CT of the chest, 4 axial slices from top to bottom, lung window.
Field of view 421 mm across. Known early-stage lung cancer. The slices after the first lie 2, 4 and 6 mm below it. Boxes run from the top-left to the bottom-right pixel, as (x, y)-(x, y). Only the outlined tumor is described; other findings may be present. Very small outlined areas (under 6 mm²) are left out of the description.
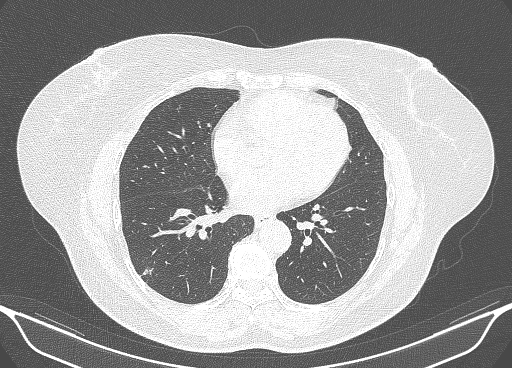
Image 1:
This slice shows a nodule within the right lung, with aerated lung around it, toward the back, about 9 by 8 mm. It lies within (143, 267)-(153, 276).
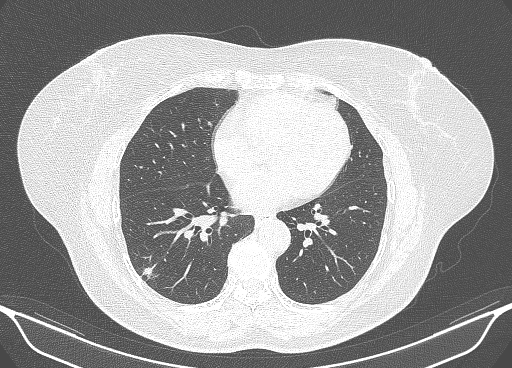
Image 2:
It measures about 12 x 9 mm on this slice. Its bounding box is (143, 267)-(155, 279).
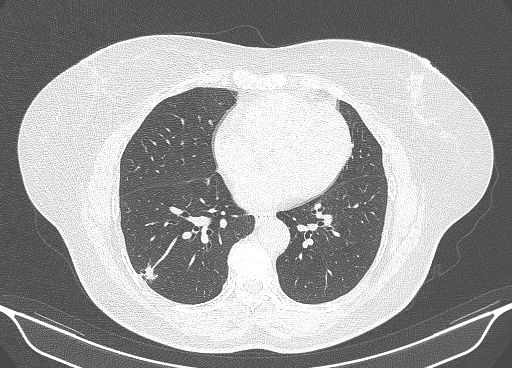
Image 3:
It measures about 14 x 11 mm on this slice. It lies within (141, 265)-(156, 280).
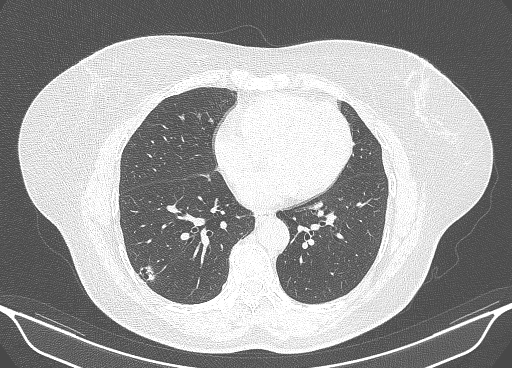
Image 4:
There is a nodule in the right lung, posteriorly, measuring about 16 by 13 mm on this slice. It lies within (140, 265)-(157, 281).
IMPRESSION: The nodule measures 1.6 x 1.3 cm at its widest and spans 14 mm craniocaudally. In keeping with the known early-stage lung cancer.